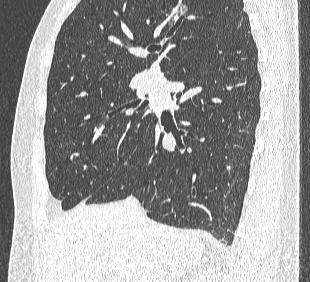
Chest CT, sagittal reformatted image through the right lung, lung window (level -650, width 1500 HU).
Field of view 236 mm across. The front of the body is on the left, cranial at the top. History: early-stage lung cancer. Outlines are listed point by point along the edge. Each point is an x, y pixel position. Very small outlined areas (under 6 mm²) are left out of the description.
A lesion is seen within the right lung; it measures about 2.3 x 1.3 cm here. Its outline runs through 179,3 186,4 186,11 178,13 180,20 180,27 171,29 169,27 169,13 173,10 175,5. In keeping with the known early-stage lung cancer.